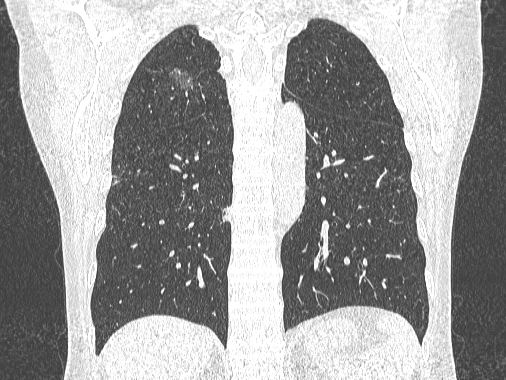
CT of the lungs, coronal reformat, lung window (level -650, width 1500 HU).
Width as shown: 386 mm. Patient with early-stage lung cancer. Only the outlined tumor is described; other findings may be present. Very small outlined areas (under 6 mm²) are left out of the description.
There is a lesion within the upper right lung, with aerated lung around it, measuring about 1.6 x 1.1 cm on this plane. Only the margin of the tumor lies in this plane.